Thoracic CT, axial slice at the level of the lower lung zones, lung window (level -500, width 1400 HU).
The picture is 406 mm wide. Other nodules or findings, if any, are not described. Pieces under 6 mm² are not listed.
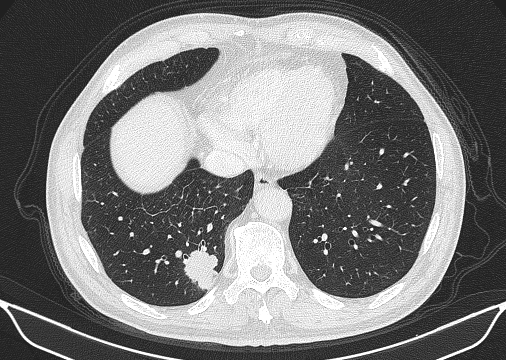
Solid mass in the lower right lung, toward the back, about 34 by 29 mm in this plane. Concerning for primary lung cancer.